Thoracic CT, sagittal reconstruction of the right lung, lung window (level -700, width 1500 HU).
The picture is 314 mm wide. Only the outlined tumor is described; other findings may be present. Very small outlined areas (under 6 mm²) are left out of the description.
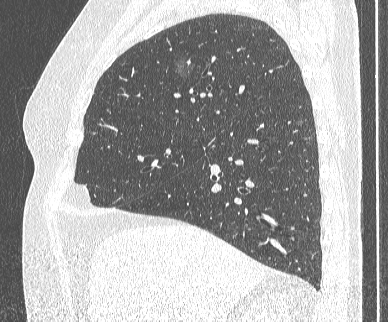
{"findings": "Ground-glass nodule within the upper right lung, with aerated lung around it, about 19 by 17 mm in this plane.", "impression": "Concerning for primary lung cancer."}